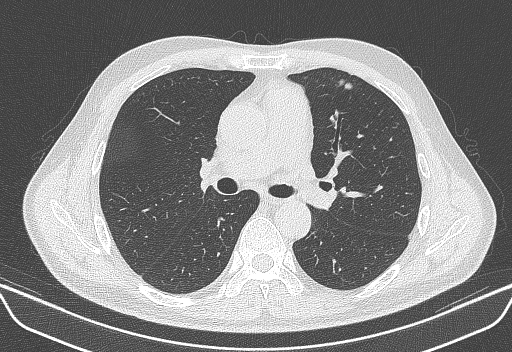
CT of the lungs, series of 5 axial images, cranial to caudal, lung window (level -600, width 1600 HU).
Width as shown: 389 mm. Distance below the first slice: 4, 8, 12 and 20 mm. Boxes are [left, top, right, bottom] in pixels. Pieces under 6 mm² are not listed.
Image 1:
Nodule in the mid left lung, surrounded by aerated lung, toward the front, about 9 x 6 mm in this plane. The tumor is larger on the slices below. Location on the image: [340, 82, 351, 89].
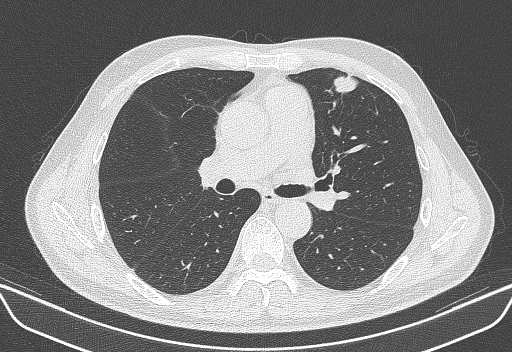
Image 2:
There is a solid nodule in the mid left lung, toward the front, measuring about 18 by 16 mm on this slice. It lies within [334, 76, 356, 94].
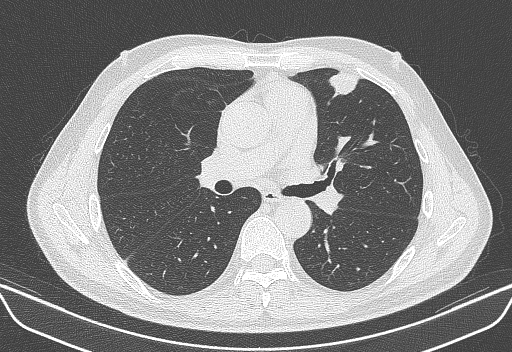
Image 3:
A solid nodule is seen within the mid left lung, toward the front; it measures about 2.4 x 1.9 cm here. Location on the image: [328, 70, 358, 94].
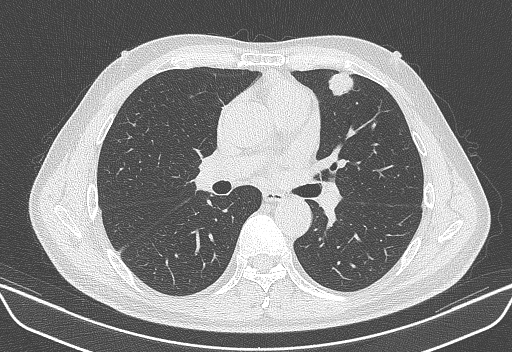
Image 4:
At this level it is about 22 by 20 mm. Its bounding box is [327, 71, 355, 95].
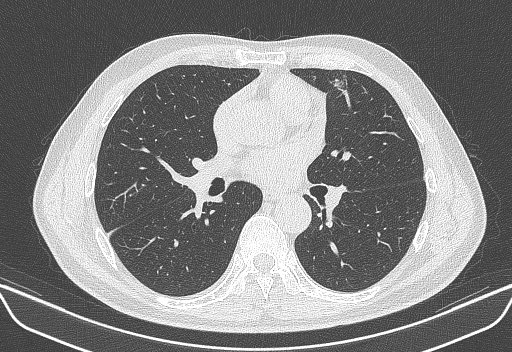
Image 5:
Nodule in the mid left lung, surrounded by aerated lung, toward the front, about 12 x 6 mm in this plane. This slice lies near the lower end of the tumor. Position: [332, 79, 346, 87].
Summary: The solid nodule measures 2.4 x 1.9 cm at its widest and spans 23 mm craniocaudally. Primary lung cancer should be considered.